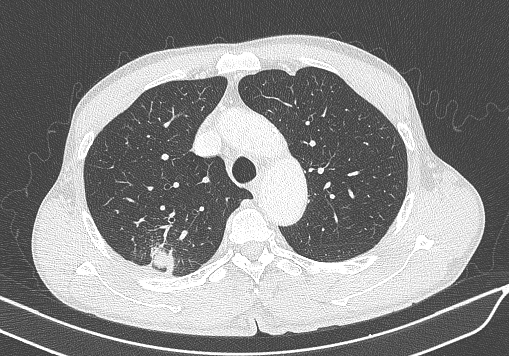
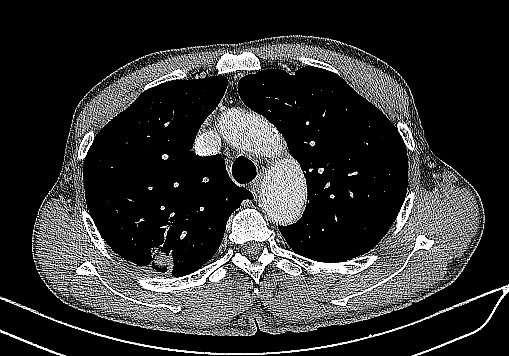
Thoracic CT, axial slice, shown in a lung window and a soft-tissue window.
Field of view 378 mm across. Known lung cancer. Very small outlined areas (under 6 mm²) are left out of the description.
A lesion is seen in the upper right lung, toward the back; it measures about 2.7 x 1.9 cm here. This slice lies near the upper end of the tumor.